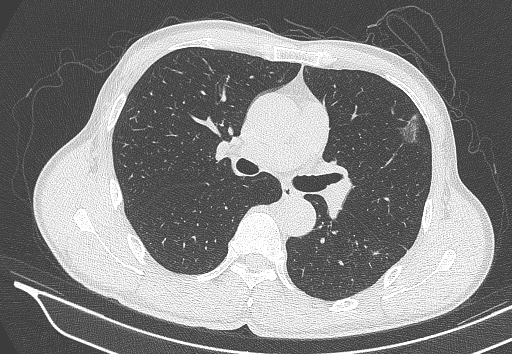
CT of the chest, axial image at the level of the middle lung zones, lung window.
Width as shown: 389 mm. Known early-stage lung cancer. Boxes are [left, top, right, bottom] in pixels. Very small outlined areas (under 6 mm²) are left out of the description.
FINDINGS: There is a nodule within the mid left lung, with aerated lung around it, measuring about 21 x 17 mm on this slice. Location on the image: [400, 122, 421, 145].
Summary: This is the known early-stage lung cancer.